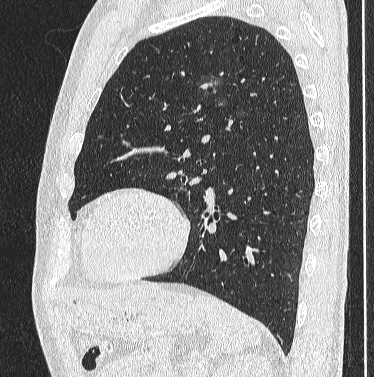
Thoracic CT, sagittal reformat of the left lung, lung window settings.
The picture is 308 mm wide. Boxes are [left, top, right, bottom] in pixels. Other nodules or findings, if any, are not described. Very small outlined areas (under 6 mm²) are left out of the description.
A nodule is seen in the upper left lung, surrounded by aerated lung; it measures about 26 by 22 mm here. Location on the image: [196, 71, 224, 99]. Suspicious for primary lung cancer.